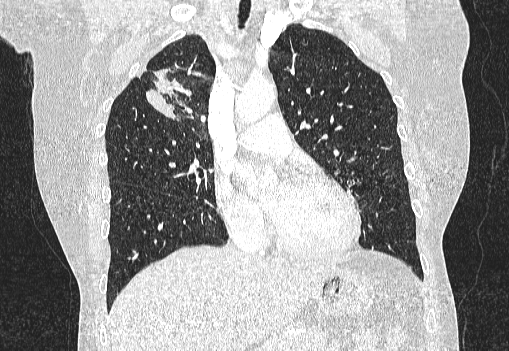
CT of the chest, coronal reconstruction, lung window.
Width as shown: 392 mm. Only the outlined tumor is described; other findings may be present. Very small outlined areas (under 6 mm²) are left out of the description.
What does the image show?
There is a mass in the upper right lung, surrounded by aerated lung, measuring about 32 by 30 mm on this plane. Concerning for primary lung cancer.